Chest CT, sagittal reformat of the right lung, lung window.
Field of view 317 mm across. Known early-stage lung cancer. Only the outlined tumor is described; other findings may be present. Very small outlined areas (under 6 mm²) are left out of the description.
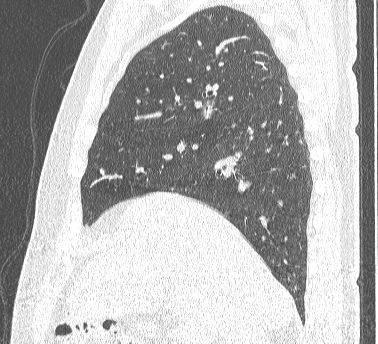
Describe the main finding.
A nodule is seen in the right lung, surrounded by aerated lung; it measures about 20 x 12 mm here. This is the known early-stage lung cancer.